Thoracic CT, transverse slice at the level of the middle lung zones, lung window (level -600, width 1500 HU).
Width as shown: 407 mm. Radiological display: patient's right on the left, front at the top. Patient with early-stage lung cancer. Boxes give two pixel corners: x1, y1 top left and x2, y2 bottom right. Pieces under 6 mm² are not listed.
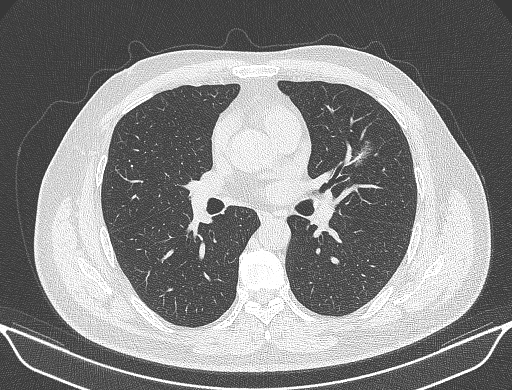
Findings: There is a nodule in the mid left lung, surrounded by aerated lung, anteriorly, measuring about 2.6 x 2.0 cm on this slice. Location on the image: x1=347 y1=141 x2=374 y2=169.
Conclusion: This is the known early-stage lung cancer.